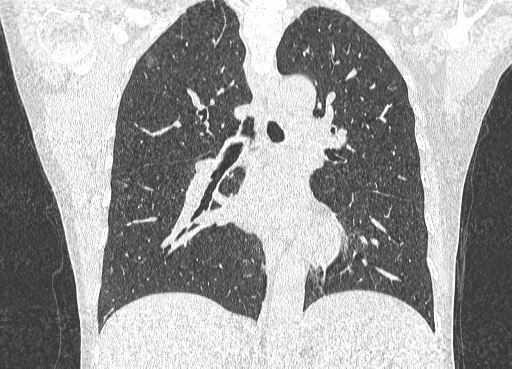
Thoracic CT, coronal reconstruction, lung window settings.
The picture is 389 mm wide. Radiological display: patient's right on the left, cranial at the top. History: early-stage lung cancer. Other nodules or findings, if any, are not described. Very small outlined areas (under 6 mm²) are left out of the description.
FINDINGS: There is a nodule within the upper right lung, with aerated lung around it, measuring about 17 by 13 mm on this plane.
IMPRESSION: This is the known early-stage lung cancer.